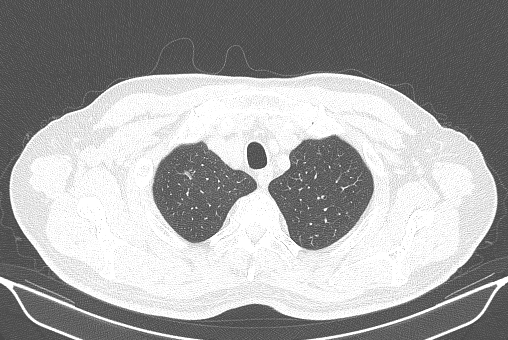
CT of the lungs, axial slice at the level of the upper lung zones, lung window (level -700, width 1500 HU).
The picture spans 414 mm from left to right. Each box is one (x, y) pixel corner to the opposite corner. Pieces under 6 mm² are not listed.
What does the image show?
This slice shows a nodule within the upper right lung, with aerated lung around it, about 11 x 8 mm. Suspicious for primary lung cancer.
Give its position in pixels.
It lies within (184, 170) to (194, 181).